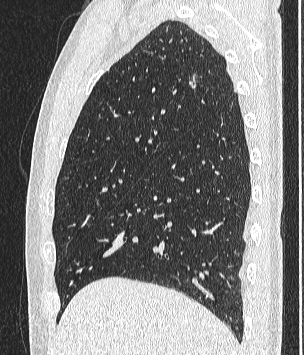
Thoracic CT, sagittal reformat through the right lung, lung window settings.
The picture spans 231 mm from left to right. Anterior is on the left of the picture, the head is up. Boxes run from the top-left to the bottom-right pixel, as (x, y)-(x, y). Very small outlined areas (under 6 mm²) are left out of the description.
On this image: A nodule is seen within the upper right lung, with aerated lung around it; it measures about 1.2 x 1.1 cm here. It lies within (185, 75)-(197, 87).
Conclusion: Primary lung cancer should be considered.